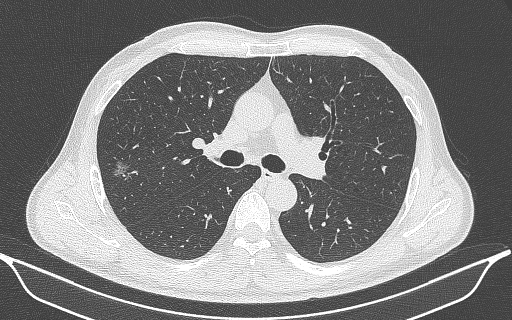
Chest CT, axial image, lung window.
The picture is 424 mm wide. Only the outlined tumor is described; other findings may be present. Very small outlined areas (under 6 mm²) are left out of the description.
FINDINGS: Nodule in the mid right lung, surrounded by aerated lung, about 15 by 14 mm in this plane.
IMPRESSION: Primary lung cancer should be considered.